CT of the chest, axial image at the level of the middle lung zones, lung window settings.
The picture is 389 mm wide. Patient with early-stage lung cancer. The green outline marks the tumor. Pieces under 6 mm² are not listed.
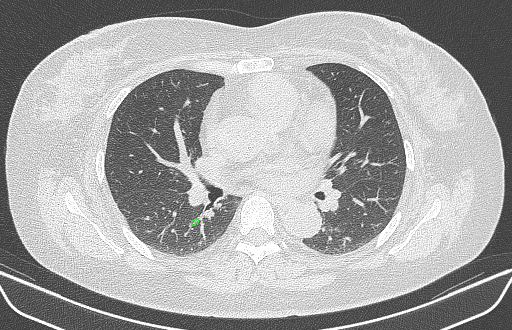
A nodule is seen within the mid right lung, toward the back; it measures about 5 x 4 mm here. The tumor is larger on the slices above.